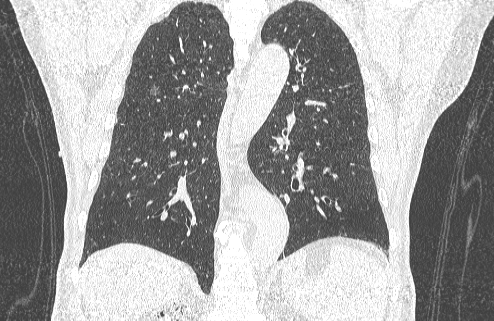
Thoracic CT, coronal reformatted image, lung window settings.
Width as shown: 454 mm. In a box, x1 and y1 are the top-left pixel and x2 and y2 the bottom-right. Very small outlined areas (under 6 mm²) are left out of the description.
- Findings: This plane shows a pure ground-glass nodule within the right lung, with aerated lung around it, about 12 x 10 mm.
- Position: x1=148 y1=85 x2=158 y2=96.
- Impression: Primary lung cancer should be considered.